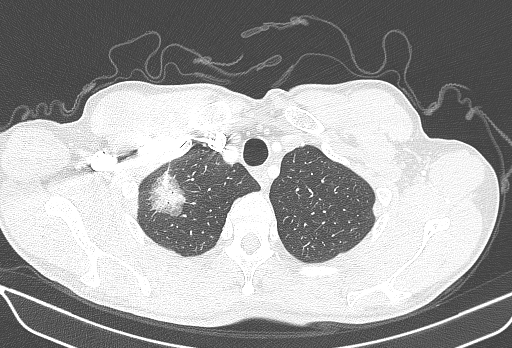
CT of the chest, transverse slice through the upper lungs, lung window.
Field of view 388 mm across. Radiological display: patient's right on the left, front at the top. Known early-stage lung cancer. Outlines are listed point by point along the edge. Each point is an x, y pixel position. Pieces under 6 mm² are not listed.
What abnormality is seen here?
This slice shows a mass within the upper right lung, with aerated lung around it, about 35 x 27 mm. This is the known early-stage lung cancer.
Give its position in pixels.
Its edge follows 167,171 180,182 181,191 185,200 183,206 180,208 181,212 174,216 161,214 153,209 152,210 153,208 150,201 155,177 159,177.